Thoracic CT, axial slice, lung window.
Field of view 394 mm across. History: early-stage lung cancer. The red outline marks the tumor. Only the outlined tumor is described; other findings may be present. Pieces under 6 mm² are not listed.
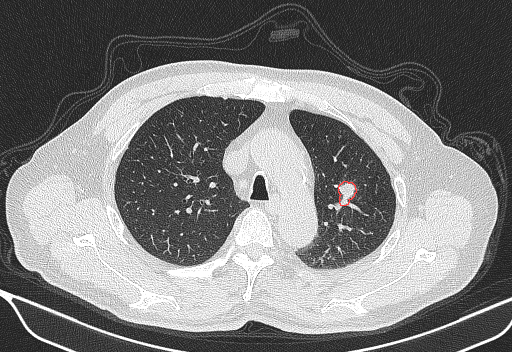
A solid nodule is seen within the left lung, with aerated lung around it; it measures about 19 x 13 mm here. In keeping with the known early-stage lung cancer.